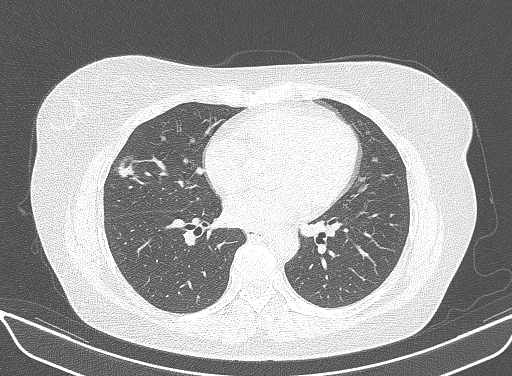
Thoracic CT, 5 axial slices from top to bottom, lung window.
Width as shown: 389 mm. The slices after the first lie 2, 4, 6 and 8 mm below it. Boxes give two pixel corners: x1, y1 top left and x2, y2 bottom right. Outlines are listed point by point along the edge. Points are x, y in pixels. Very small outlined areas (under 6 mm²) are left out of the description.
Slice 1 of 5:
There is a nodule within the mid right lung, with aerated lung around it, measuring about 19 x 17 mm on this slice. Its bounding box is x1=114 y1=161 x2=136 y2=180.
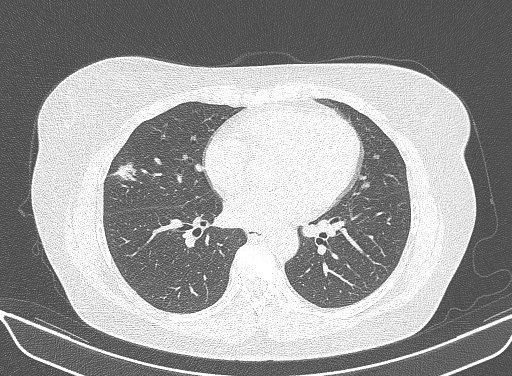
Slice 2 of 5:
This slice shows a nodule within the right lung, with aerated lung around it, about 21 by 17 mm. Its bounding box is x1=112 y1=161 x2=137 y2=182.
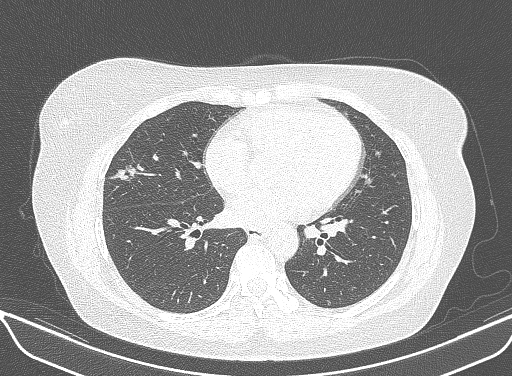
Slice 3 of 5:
The nodule measures about 1.9 x 1.5 cm here. Location on the image: x1=112 y1=163 x2=136 y2=181.
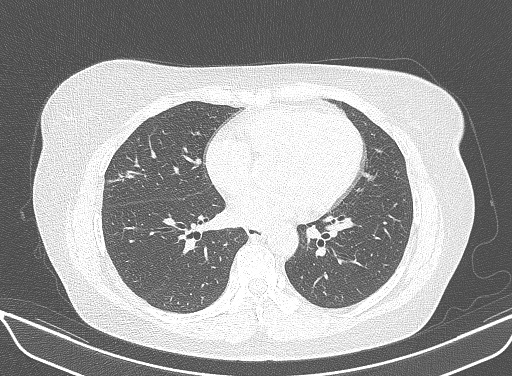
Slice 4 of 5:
At this level it is about 17 x 13 mm. Its edge follows 127,165 132,170 135,170 134,172 135,176 131,180 129,178 124,182 125,181 124,176 116,178 114,175 118,172 125,170 126,169 125,167.
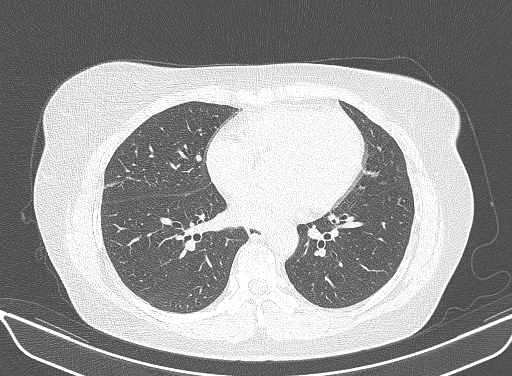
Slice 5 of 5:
It measures about 10 x 8 mm on this slice. The tumor is larger on the slices above. Position: x1=123 y1=170 x2=134 y2=179.
Conclusion: The nodule measures 21 by 17 mm at its widest and spans 15 mm craniocaudally. Concerning for primary lung cancer.